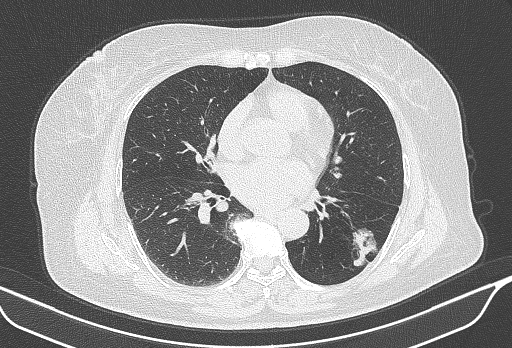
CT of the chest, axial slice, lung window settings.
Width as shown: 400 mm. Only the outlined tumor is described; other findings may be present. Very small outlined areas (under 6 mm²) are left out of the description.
Lesion within the left lung, toward the back, about 2.9 x 2.4 cm in this plane. Primary lung cancer should be considered.